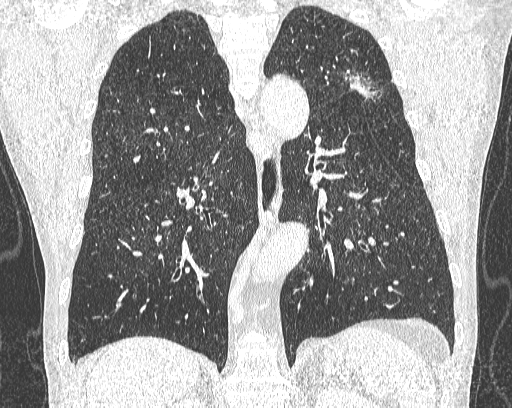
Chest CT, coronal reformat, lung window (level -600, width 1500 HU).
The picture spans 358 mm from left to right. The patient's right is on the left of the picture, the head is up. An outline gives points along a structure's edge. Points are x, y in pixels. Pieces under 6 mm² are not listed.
Findings: There is a mass within the upper left lung, with aerated lung around it, measuring about 36 by 26 mm on this plane. Outline: 345,66 366,67 367,71 373,80 372,86 382,87 383,95 369,96 367,105 360,105 360,96 357,93 347,91 345,89 345,80 340,79 338,76 340,70.
Summary: Primary lung cancer should be considered.